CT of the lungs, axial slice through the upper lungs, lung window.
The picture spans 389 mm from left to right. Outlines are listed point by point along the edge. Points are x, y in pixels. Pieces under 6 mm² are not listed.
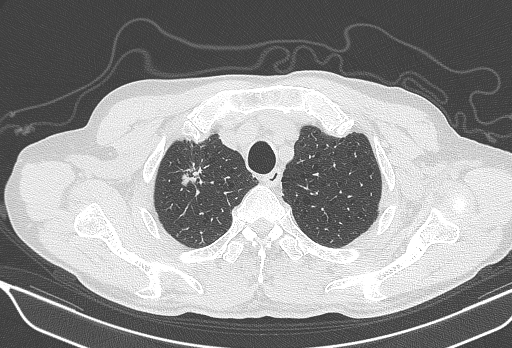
Findings: There is a solid nodule within the upper right lung, with aerated lung around it, measuring about 16 by 10 mm on this slice. Outline: (195, 170) (199, 172) (196, 181) (194, 183) (188, 182) (184, 185) (182, 183) (183, 180) (182, 177) (186, 173) (191, 171) (193, 172).
IMPRESSION: Primary lung cancer should be considered.